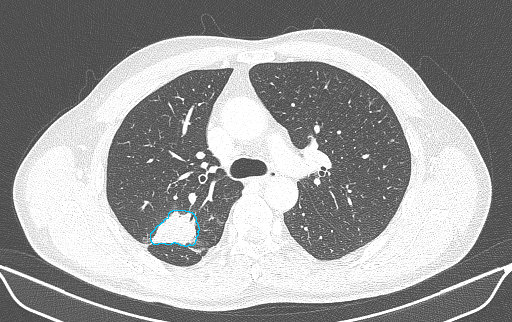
CT of the chest, axial slice, lung window settings.
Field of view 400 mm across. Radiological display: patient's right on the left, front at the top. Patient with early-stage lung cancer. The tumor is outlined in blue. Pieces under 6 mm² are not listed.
Solid mass in the right lung, surrounded by aerated lung, toward the back, about 3.9 x 3.1 cm in this plane. In keeping with the known early-stage lung cancer.